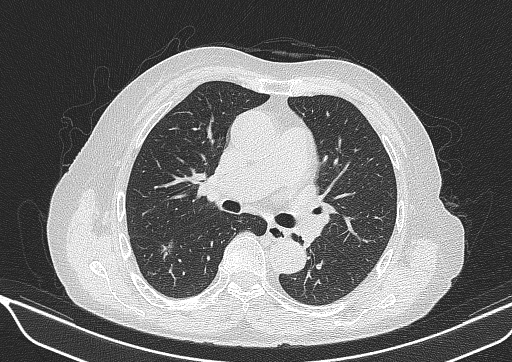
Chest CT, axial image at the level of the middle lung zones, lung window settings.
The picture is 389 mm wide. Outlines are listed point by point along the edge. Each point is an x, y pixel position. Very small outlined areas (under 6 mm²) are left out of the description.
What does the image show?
There is a nodule in the mid right lung, surrounded by aerated lung, toward the back, measuring about 18 x 12 mm on this slice. Concerning for primary lung cancer.
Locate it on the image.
Its outline runs through (168, 240) (172, 241) (170, 251) (171, 255) (167, 256) (166, 257) (167, 259) (163, 261) (161, 259) (163, 255) (158, 250) (159, 248) (158, 246).